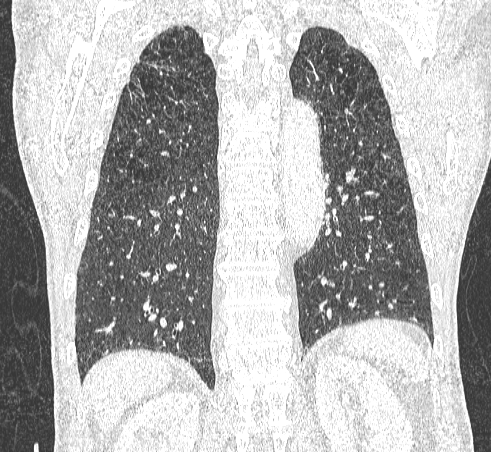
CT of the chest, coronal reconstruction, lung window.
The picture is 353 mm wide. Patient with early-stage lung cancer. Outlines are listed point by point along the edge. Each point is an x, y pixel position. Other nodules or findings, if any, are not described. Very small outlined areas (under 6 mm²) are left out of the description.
Nodule in the mid left lung, surrounded by aerated lung, about 17 x 14 mm in this plane. Outline: 349,168 366,171 365,176 362,177 361,183 354,183 353,181 352,183 351,181 345,180 345,175. In keeping with the known early-stage lung cancer.